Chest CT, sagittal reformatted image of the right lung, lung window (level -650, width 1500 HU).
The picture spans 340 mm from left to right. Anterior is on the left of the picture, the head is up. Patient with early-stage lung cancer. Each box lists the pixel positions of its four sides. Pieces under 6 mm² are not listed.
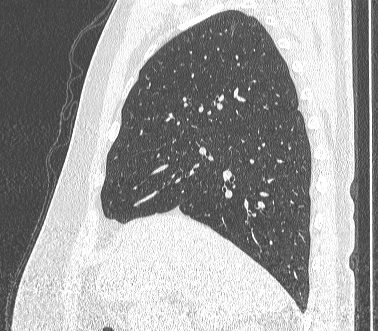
This plane shows a nodule in the upper right lung, surrounded by aerated lung, about 10 by 4 mm. Only the margin of the tumor lies in this plane. Location on the image: left=230, top=27, right=234, bottom=37.